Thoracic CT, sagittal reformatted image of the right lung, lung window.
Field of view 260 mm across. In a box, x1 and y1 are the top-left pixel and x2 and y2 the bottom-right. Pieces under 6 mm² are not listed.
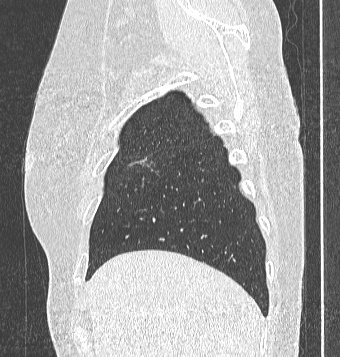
Description: A nodule is seen in the mid right lung, surrounded by aerated lung; it measures about 22 by 18 mm here. Position: x1=128 y1=152 x2=155 y2=174.
Summary: Primary lung cancer should be considered.